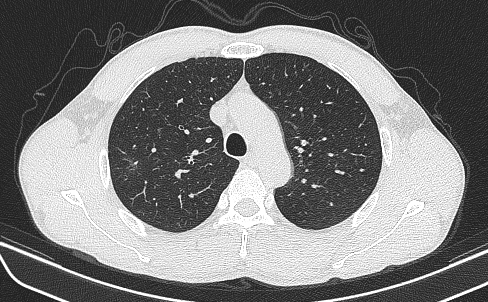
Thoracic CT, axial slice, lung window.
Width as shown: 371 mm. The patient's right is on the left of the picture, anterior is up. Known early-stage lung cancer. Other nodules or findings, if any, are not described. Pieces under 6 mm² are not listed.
On this image: This slice shows a nodule within the upper right lung, with aerated lung around it, about 1.5 x 1.3 cm.
Summary: This is the known early-stage lung cancer.